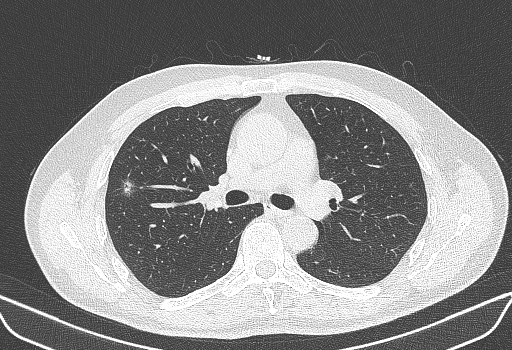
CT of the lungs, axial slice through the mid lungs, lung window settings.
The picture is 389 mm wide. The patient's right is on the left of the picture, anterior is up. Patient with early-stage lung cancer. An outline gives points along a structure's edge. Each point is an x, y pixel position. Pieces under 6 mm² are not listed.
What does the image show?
This slice shows a nodule within the mid right lung, with aerated lung around it, about 13 x 12 mm. In keeping with the known early-stage lung cancer.
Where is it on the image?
Its outline runs through (124, 179) (126, 180) (130, 179) (132, 181) (134, 185) (134, 191) (131, 191) (127, 194) (122, 192) (122, 188) (119, 184).